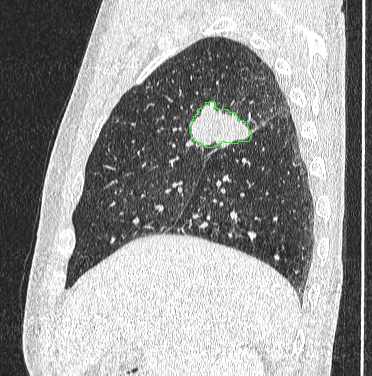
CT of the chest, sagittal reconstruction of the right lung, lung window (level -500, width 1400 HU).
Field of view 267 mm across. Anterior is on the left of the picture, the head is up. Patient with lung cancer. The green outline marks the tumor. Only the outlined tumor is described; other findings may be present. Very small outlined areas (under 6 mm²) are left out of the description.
This plane shows a solid mass within the mid right lung, with aerated lung around it, about 43 x 33 mm. This is the known lung cancer.